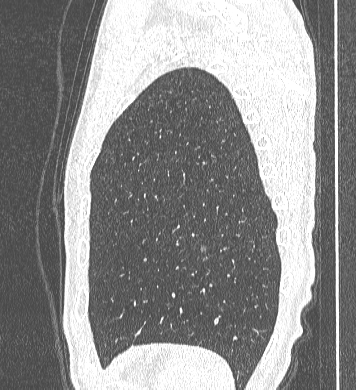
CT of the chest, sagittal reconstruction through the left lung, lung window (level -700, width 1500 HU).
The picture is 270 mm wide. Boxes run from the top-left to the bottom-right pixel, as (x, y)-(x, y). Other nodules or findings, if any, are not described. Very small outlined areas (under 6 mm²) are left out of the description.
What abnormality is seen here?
A nodule is seen in the lower left lung, surrounded by aerated lung; it measures about 7 x 5 mm here. This plane passes near the tumor's edge.
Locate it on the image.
It lies within (200, 245)-(205, 252).